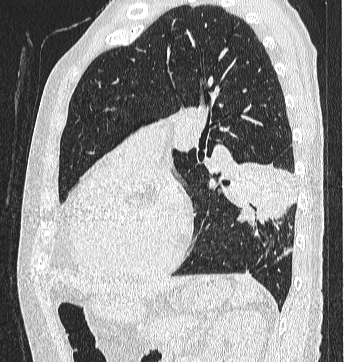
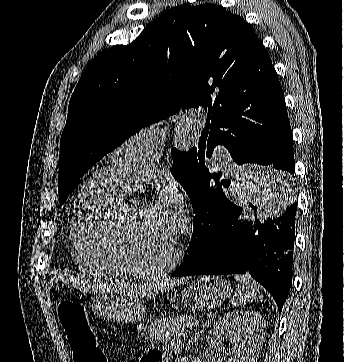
CT of the chest, sagittal reconstruction of the left lung, lung window, then mediastinal window.
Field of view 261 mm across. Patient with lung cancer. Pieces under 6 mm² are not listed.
Findings: A solid mass is seen within the left lung, toward the back; it measures about 6.4 x 5.1 cm here. It has a median attenuation of about 30 HU.
Conclusion: In keeping with the known lung cancer.